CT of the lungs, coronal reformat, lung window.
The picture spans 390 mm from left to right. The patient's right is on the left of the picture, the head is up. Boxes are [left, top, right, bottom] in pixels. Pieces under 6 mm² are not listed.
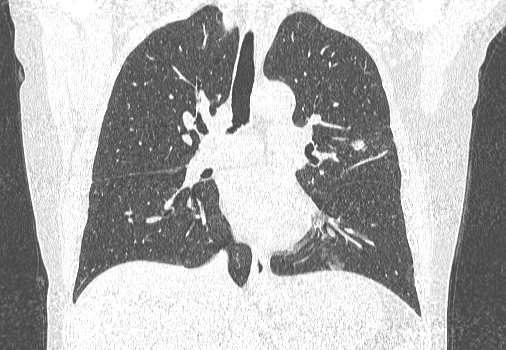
Description: There is a lesion in the mid left lung, surrounded by aerated lung, measuring about 12 x 12 mm on this plane. Only the margin of the tumor lies in this plane. Position: [352, 139, 364, 151].